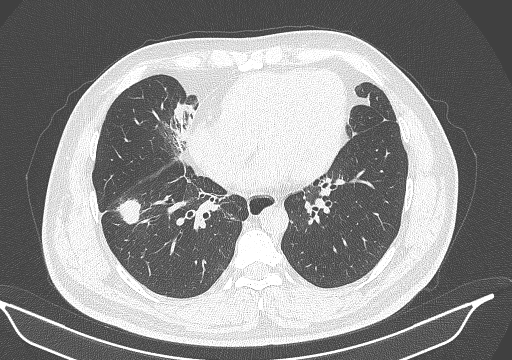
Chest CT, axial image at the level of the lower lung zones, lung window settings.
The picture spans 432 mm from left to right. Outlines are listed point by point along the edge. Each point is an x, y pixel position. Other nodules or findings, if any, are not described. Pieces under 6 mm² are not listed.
Findings: There is a lesion in the lower right lung, surrounded by aerated lung, measuring about 23 by 23 mm on this slice. Its edge follows (129, 200) (136, 200) (139, 202) (141, 206) (139, 210) (140, 211) (140, 217) (137, 220) (138, 222) (122, 222) (121, 218) (117, 213) (118, 209) (117, 207) (120, 208) (122, 206) (123, 202) (125, 201) (127, 202).
Summary: Concerning for primary lung cancer.